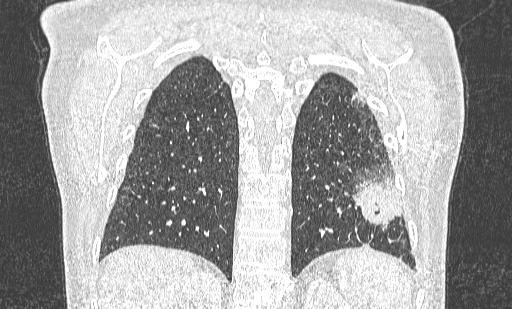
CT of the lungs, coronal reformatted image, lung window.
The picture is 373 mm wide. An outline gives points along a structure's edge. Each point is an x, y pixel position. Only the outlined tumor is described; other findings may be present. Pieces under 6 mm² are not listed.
{"findings": "This plane shows a mass within the lower left lung, about 40 by 35 mm.", "position": "378,180 392,184 398,194 398,197 403,199 402,209 398,214 397,220 387,220 383,225 366,223 361,219 357,213 358,206 353,197 357,184 363,184 366,187 367,184 375,183.", "impression": "Concerning for primary lung cancer."}